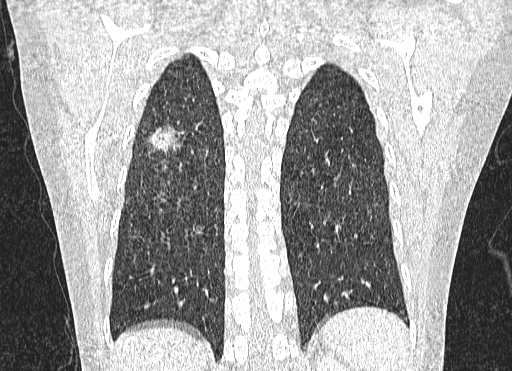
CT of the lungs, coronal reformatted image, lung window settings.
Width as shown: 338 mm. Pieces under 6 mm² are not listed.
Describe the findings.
This plane shows a solid nodule in the mid right lung, surrounded by aerated lung, about 21 by 20 mm. Primary lung cancer should be considered.